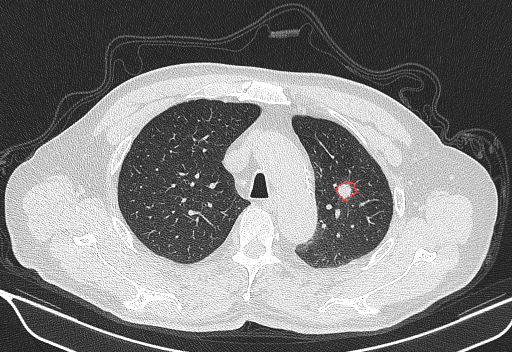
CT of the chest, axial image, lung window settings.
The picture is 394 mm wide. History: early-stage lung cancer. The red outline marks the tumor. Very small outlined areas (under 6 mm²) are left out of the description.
A solid nodule is seen in the upper left lung, surrounded by aerated lung; it measures about 15 x 14 mm here. In keeping with the known early-stage lung cancer.